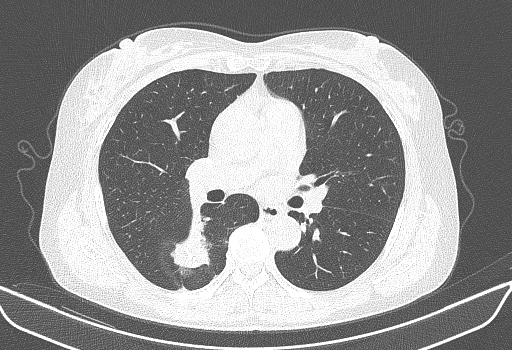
CT of the lungs, axial slice, lung window settings.
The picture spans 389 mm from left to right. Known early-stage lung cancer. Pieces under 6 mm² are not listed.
Description: A solid mass is seen in the mid right lung, toward the back; it measures about 37 by 33 mm here.
IMPRESSION: This is the known early-stage lung cancer.